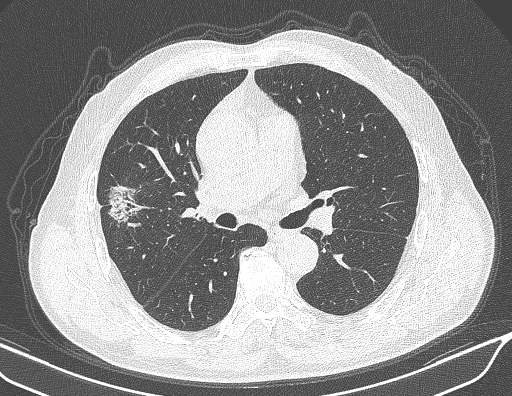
Thoracic CT, axial image at the level of the middle lung zones, lung window.
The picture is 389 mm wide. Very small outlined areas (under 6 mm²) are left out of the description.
Findings: This slice shows a mass within the mid right lung, with aerated lung around it, about 37 x 29 mm.
Summary: Suspicious for primary lung cancer.